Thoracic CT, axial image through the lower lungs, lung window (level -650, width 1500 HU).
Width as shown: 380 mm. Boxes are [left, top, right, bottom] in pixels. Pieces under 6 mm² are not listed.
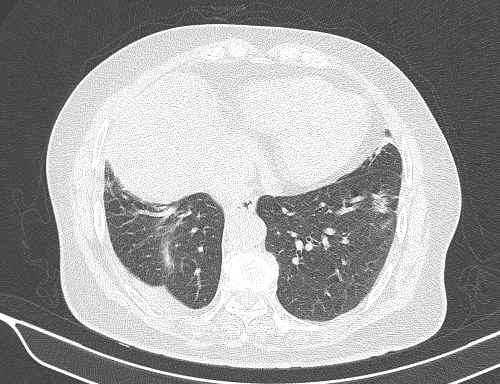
Findings: A nodule is seen in the lower left lung, surrounded by aerated lung; it measures about 17 x 13 mm here. Its bounding box is [373, 192, 386, 211].
Impression: Primary lung cancer should be considered.